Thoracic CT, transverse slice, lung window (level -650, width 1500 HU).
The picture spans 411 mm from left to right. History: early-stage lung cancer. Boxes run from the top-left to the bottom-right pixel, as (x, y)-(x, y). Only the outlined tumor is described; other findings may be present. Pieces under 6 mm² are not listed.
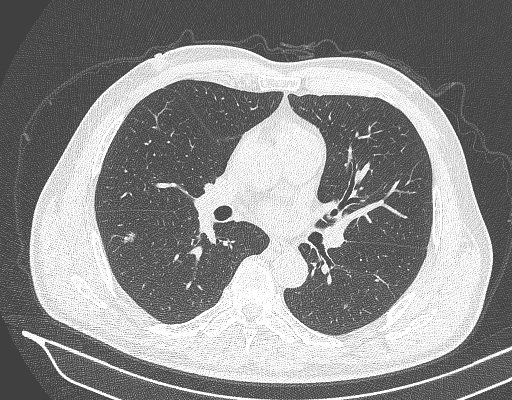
Nodule in the mid right lung, surrounded by aerated lung, about 12 x 9 mm in this plane. Location on the image: (124, 232)-(134, 242). In keeping with the known early-stage lung cancer.